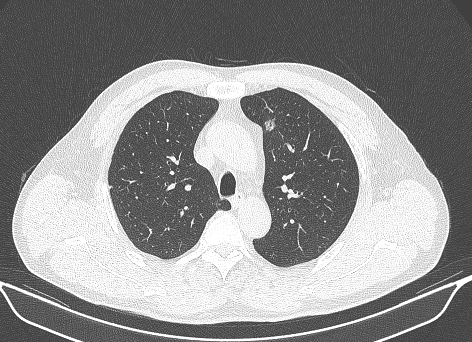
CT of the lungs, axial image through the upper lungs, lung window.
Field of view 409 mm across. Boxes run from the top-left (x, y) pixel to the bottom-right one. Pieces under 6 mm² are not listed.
FINDINGS: This slice shows a nodule in the upper left lung, surrounded by aerated lung, toward the front, about 12 x 10 mm. The tumor is larger on the slices above. Position: (264, 119) to (275, 131).